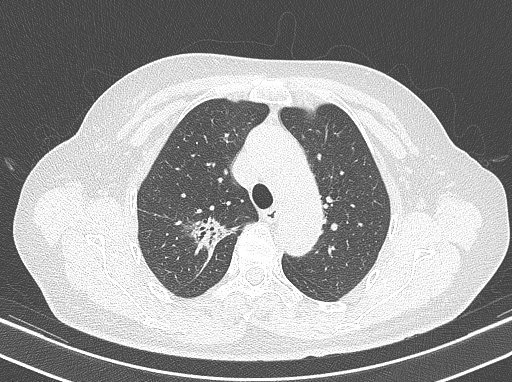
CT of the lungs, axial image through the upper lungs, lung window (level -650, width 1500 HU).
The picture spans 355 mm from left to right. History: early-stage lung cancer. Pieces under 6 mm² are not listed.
There is a solid mass in the upper right lung, measuring about 32 by 24 mm on this slice. In keeping with the known early-stage lung cancer.